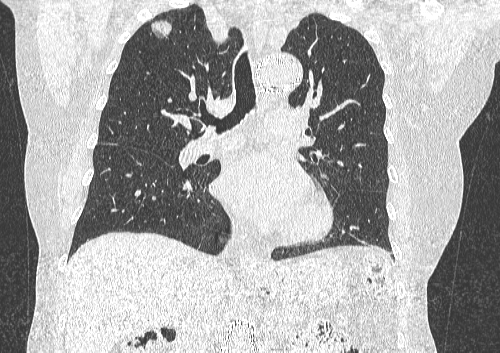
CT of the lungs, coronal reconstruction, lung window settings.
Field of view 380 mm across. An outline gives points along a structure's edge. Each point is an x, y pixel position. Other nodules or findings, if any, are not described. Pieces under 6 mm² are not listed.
A solid nodule is seen within the upper right lung, with aerated lung around it; it measures about 18 x 16 mm here. Its edge follows 157,18 167,18 168,23 171,24 172,28 171,31 168,33 168,36 164,37 154,36 154,33 152,32 152,25 157,20. Primary lung cancer should be considered.